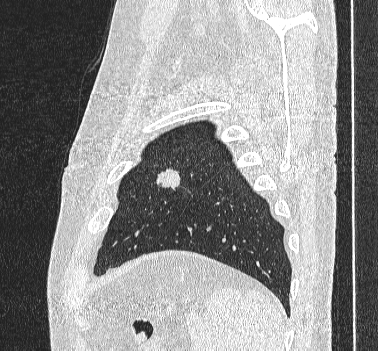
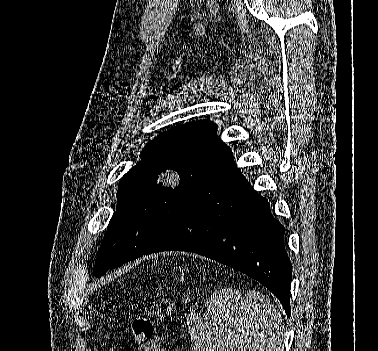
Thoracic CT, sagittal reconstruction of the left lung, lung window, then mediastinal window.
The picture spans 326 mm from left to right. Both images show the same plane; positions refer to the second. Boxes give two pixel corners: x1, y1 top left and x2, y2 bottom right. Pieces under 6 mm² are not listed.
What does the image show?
Solid nodule in the left lung, surrounded by aerated lung, about 2.5 x 2.2 cm in this plane. Concerning for primary lung cancer.
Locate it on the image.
Its bounding box is x1=156 y1=166 x2=180 y2=191.